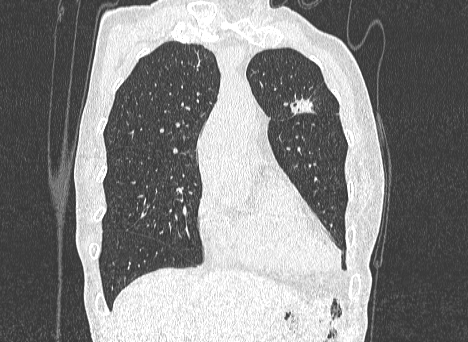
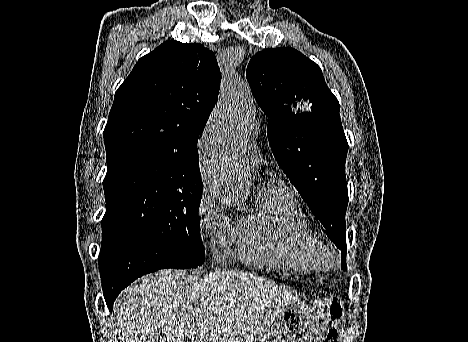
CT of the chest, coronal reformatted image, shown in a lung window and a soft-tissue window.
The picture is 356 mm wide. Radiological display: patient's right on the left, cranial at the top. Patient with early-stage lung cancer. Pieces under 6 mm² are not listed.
FINDINGS: A nodule is seen in the left lung, surrounded by aerated lung; it measures about 20 by 18 mm here.
IMPRESSION: This is the known early-stage lung cancer.